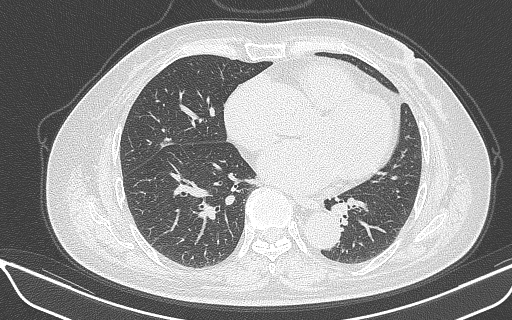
CT of the lungs, transverse slice, lung window settings.
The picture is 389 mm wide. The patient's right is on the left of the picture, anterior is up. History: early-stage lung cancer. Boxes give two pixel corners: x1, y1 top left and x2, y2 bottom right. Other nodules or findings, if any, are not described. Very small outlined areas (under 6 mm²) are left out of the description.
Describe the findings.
Nodule in the right lung, surrounded by aerated lung, about 13 x 10 mm in this plane. This slice lies near the lower end of the tumor.
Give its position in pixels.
It lies within x1=160 y1=137 x2=176 y2=149.